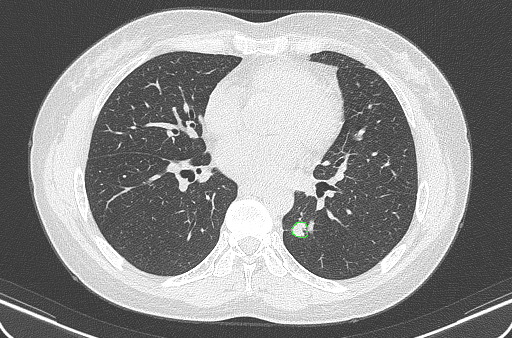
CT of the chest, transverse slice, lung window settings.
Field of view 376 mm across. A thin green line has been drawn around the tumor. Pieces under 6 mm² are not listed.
{"findings": "Solid nodule in the left lung, posteriorly, about 12 x 11 mm in this plane.", "impression": "Concerning for primary lung cancer."}